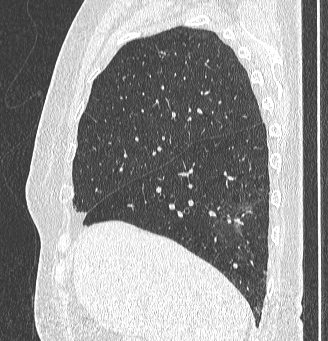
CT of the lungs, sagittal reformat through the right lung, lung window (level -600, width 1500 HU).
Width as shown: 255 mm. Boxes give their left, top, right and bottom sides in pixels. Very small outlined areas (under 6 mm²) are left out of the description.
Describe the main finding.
This plane shows a nodule in the lower right lung, surrounded by aerated lung, toward the back, about 1.7 x 1.3 cm. Only the margin of the tumor lies in this plane.
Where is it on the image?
Location on the image: left=228, top=211, right=246, bottom=227.